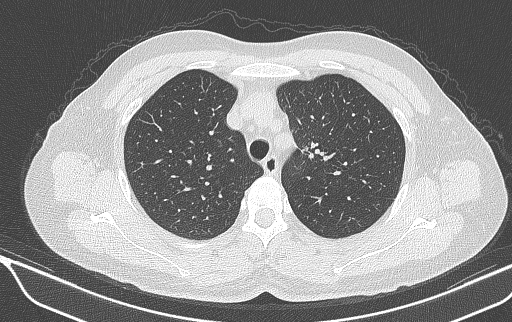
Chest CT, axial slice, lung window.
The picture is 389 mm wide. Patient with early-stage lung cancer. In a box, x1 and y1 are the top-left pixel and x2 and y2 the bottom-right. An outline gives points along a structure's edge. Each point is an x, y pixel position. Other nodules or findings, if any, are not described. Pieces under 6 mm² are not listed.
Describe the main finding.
The outlined tumor is cut in two separate parts on this slice. The tumor lies in the upper left lung, surrounded by aerated lung. Part 1 measures about 12 by 6 mm. Part 2 measures about 6 x 6 mm. This slice lies near the lower end of the tumor.
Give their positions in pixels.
Part 1. Its outline runs through 314,140 317,140 319,144 312,149 309,148 307,151 306,149. Part 2. It lies within x1=308 y1=152 x2=314 y2=159.